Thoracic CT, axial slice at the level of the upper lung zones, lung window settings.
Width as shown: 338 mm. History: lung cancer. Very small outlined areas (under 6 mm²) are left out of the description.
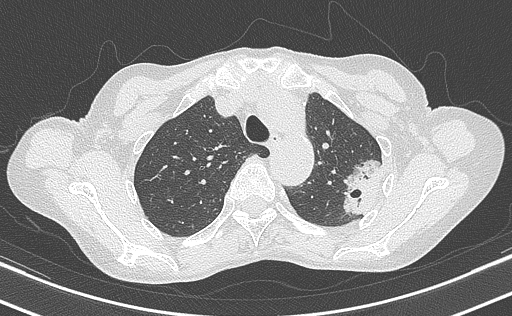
FINDINGS: There is a solid mass within the upper left lung, measuring about 44 x 30 mm on this slice.
Conclusion: This is the known lung cancer.